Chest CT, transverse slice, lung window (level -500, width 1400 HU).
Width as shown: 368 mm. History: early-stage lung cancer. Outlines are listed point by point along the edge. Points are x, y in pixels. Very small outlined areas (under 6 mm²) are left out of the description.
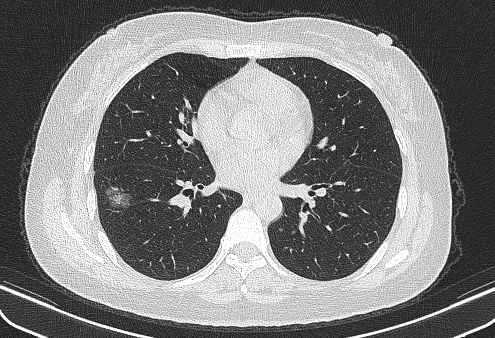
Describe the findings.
Nodule in the right lung, surrounded by aerated lung, about 24 by 15 mm in this plane. In keeping with the known early-stage lung cancer.
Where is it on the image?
Its outline runs through 110,186 114,186 126,191 135,200 131,202 127,208 124,210 111,205 107,192 105,190 107,187.